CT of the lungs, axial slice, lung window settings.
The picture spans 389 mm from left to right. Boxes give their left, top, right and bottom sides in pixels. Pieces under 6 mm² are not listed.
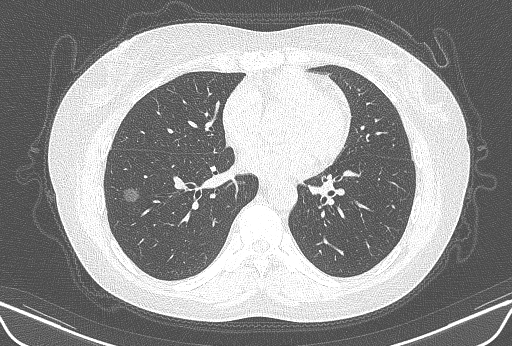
A nodule is seen within the right lung, with aerated lung around it; it measures about 1.3 x 1.2 cm here. Position: left=124, top=187, right=138, bottom=201. Concerning for primary lung cancer.